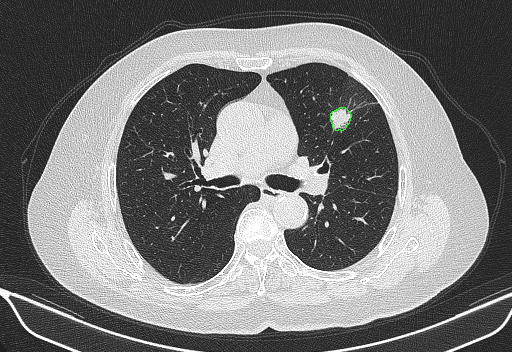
Thoracic CT, axial slice through the mid lungs, lung window (level -500, width 1400 HU).
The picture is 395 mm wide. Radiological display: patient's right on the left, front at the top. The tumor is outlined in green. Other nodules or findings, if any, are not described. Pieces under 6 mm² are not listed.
{"findings": "This slice shows a solid nodule in the mid left lung, surrounded by aerated lung, toward the front, about 18 by 15 mm.", "impression": "Suspicious for primary lung cancer."}